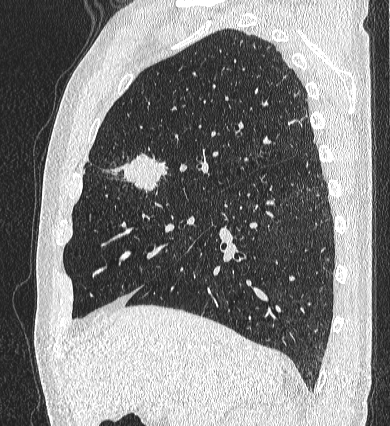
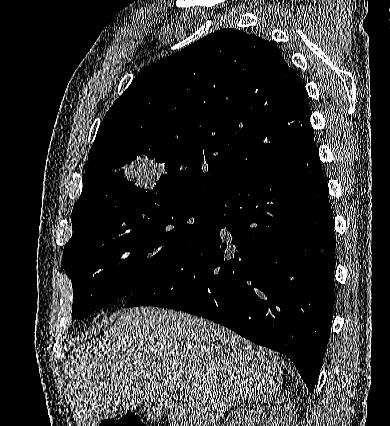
CT of the lungs, sagittal reconstruction through the right lung, lung window, then mediastinal window.
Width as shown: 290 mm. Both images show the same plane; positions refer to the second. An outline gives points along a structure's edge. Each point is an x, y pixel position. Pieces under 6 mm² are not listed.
Solid mass within the mid right lung, with aerated lung around it, anteriorly, about 32 by 29 mm in this plane. It has a median CT number of about 15 HU. Its outline runs through 136,153 141,153 144,156 152,156 156,161 157,160 163,161 163,164 167,169 167,172 164,176 162,176 157,181 157,184 154,188 139,188 136,186 132,180 128,180 126,178 125,168 127,167 132,157. Concerning for primary lung cancer.